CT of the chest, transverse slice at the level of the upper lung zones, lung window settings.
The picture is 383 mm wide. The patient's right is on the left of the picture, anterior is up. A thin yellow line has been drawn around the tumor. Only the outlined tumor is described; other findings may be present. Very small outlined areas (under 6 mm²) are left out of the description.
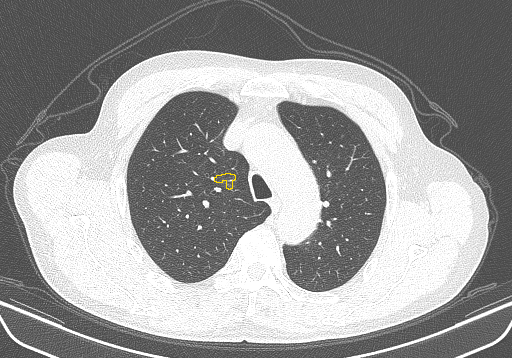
Findings: Nodule within the upper right lung, about 15 x 12 mm in this plane. The tumor is larger on the slices above.